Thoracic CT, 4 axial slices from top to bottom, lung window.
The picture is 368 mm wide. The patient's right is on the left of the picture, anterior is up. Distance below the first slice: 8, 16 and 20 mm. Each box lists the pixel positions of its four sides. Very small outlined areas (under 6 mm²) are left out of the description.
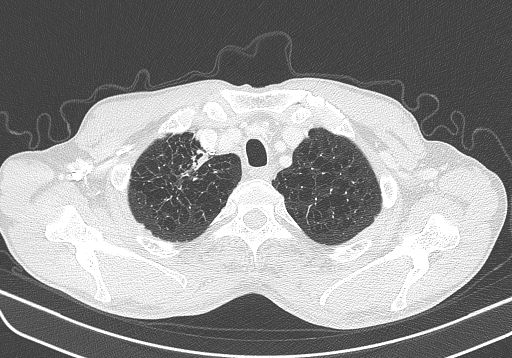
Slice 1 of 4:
Nodule within the upper right lung, anteriorly, about 13 by 10 mm in this plane. The tumor is larger on the slices below. Position: left=193, top=151, right=206, bottom=166.
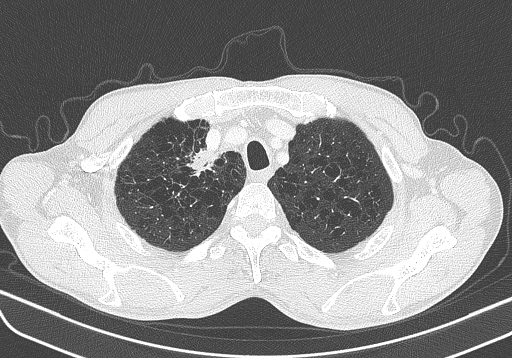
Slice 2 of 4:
Solid nodule in the upper right lung, about 21 by 18 mm in this plane. Position: left=190, top=149, right=215, bottom=176.
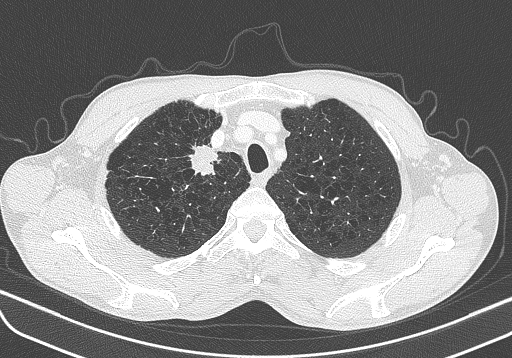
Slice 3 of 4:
It measures about 2.4 x 2.3 cm on this slice. Its bounding box is left=188, top=146, right=218, bottom=175.
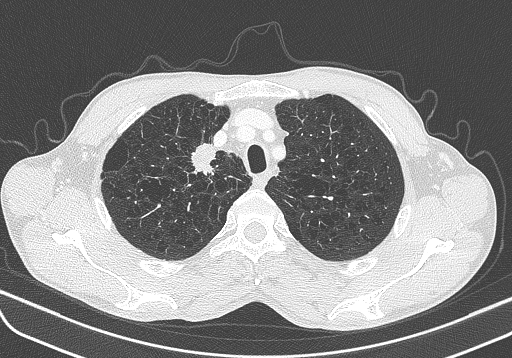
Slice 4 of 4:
At this level it is about 2.3 x 1.9 cm. Location on the image: left=192, top=143, right=216, bottom=173.
Impression: Solid nodule measuring 24 x 23 mm on its widest slice and 29 mm from top to bottom, volume about 6.9 mL. Primary lung cancer should be considered.